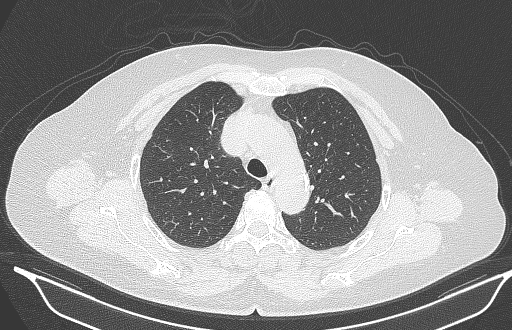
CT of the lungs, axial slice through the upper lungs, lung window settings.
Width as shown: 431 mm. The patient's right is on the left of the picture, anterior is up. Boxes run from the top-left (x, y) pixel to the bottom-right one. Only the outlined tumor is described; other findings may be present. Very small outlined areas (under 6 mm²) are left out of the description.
On this image: There is a nodule in the upper right lung, surrounded by aerated lung, posteriorly, measuring about 7 x 5 mm on this slice. The tumor is larger on the slices above. Location on the image: (174, 207) to (179, 214).